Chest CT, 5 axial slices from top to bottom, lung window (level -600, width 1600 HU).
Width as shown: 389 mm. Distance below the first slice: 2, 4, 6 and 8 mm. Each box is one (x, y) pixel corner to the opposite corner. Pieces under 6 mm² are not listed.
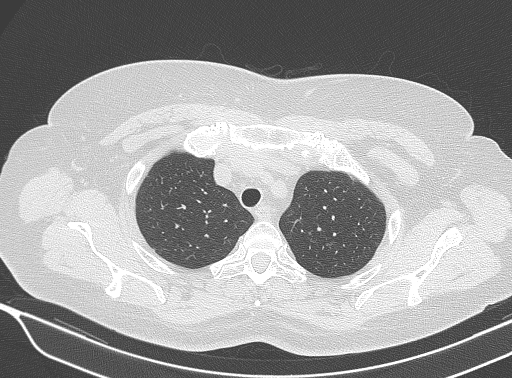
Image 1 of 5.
There is a nodule within the upper left lung, anteriorly, measuring about 9 by 5 mm on this slice. The tumor is larger on the slices below. Its bounding box is (345, 177) to (355, 185).
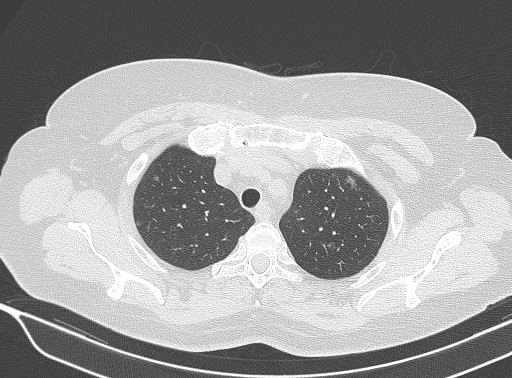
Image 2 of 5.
A nodule is seen in the upper left lung, surrounded by aerated lung, anteriorly; it measures about 14 by 9 mm here. Location on the image: (344, 176) to (357, 190).
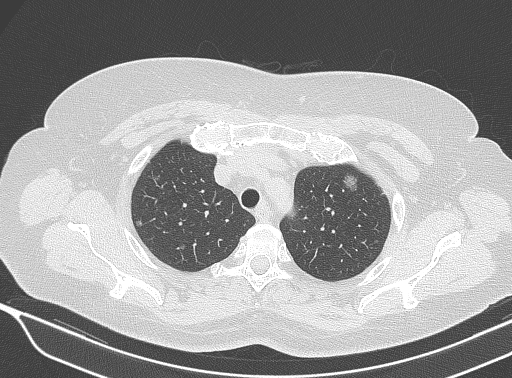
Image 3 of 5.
The nodule measures about 1.6 x 1.2 cm here.
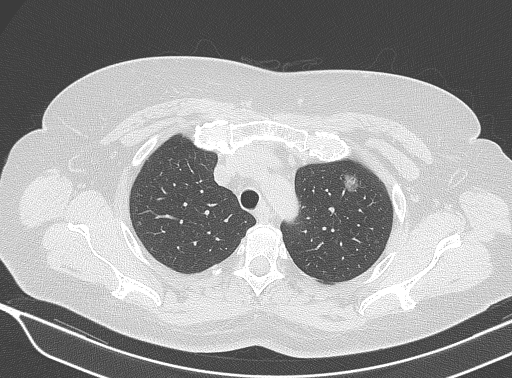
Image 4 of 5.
It measures about 17 x 14 mm on this slice.
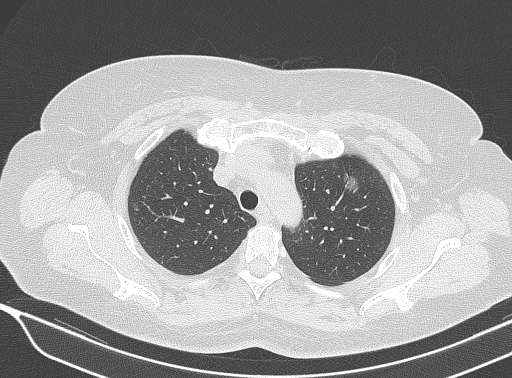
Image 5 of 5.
The nodule measures about 15 by 12 mm here.
Summary: The nodule measures 1.7 x 1.4 cm at its widest and spans 13 mm craniocaudally. Primary lung cancer should be considered.